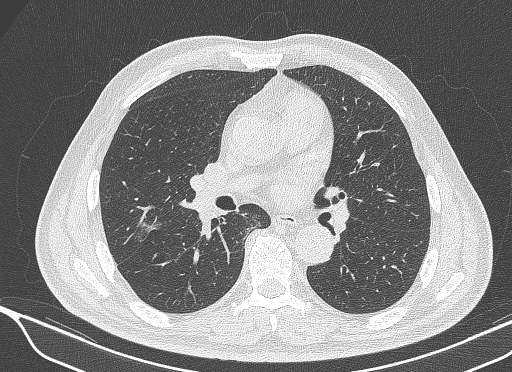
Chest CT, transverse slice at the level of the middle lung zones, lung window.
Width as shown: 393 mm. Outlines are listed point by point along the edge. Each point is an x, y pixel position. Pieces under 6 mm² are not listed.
Findings: This slice shows a nodule in the mid right lung, surrounded by aerated lung, about 24 x 18 mm. Its outline runs through 154,218 158,219 158,221 161,224 162,230 158,231 155,228 150,231 148,233 148,236 144,238 142,241 140,242 137,241 136,237 139,229 137,225 147,220 152,220.
IMPRESSION: Primary lung cancer should be considered.